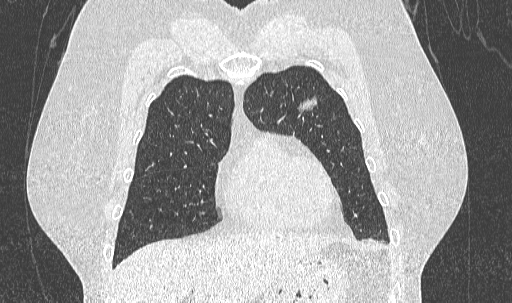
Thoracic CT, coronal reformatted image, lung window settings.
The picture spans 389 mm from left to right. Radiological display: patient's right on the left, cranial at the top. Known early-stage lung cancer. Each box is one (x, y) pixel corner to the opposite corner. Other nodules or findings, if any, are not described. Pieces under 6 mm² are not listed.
{"findings": "A nodule is seen in the mid left lung, surrounded by aerated lung; it measures about 19 x 12 mm here.", "position": "It lies within (298, 97) to (316, 114).", "impression": "In keeping with the known early-stage lung cancer."}